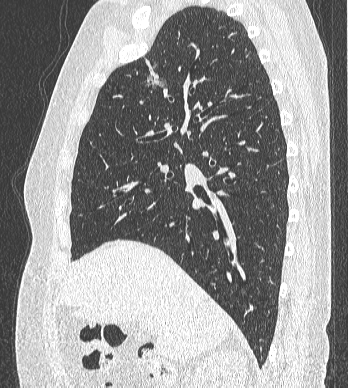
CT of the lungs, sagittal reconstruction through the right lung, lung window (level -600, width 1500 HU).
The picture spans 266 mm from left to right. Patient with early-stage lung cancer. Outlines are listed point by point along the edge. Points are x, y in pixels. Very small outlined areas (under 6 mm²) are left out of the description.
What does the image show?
Nodule in the upper right lung, surrounded by aerated lung, toward the front, about 2.8 x 2.2 cm in this plane. This is the known early-stage lung cancer.
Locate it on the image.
Its edge follows (147, 60) (158, 60) (160, 64) (165, 64) (165, 70) (161, 70) (159, 72) (162, 78) (166, 81) (166, 87) (164, 91) (161, 91) (160, 89) (153, 89) (146, 87) (145, 85) (146, 80) (144, 78) (144, 75) (147, 72).